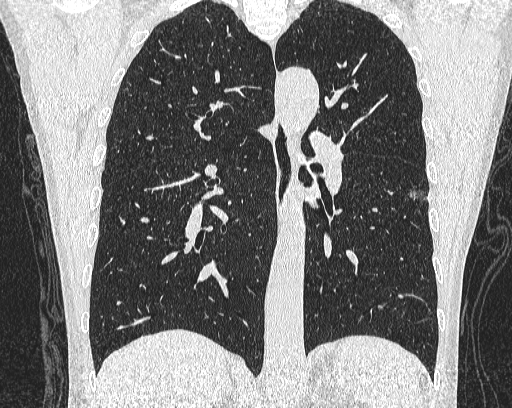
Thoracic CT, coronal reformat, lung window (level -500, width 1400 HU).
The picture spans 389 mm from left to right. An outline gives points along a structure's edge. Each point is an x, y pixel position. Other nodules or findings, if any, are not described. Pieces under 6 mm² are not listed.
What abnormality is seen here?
Pure ground-glass nodule within the mid left lung, about 17 x 13 mm in this plane. Suspicious for primary lung cancer.
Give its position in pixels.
Its outline runs through (409, 190) (425, 190) (426, 202) (414, 202) (413, 199) (410, 199) (408, 194).